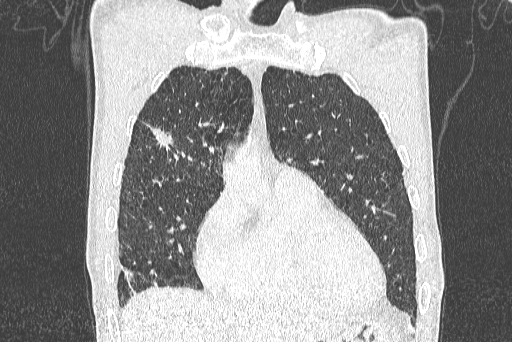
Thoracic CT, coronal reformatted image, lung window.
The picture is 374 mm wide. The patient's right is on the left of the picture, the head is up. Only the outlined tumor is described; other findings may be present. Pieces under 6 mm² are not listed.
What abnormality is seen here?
A solid nodule is seen in the mid right lung, surrounded by aerated lung; it measures about 2.1 x 1.2 cm here. Concerning for primary lung cancer.